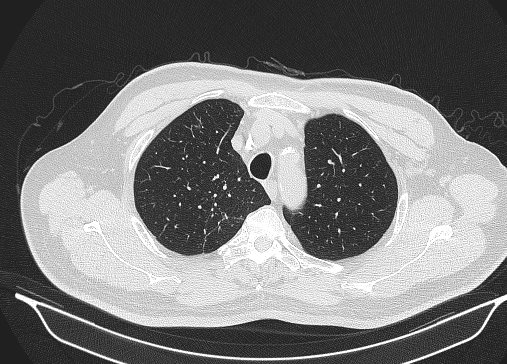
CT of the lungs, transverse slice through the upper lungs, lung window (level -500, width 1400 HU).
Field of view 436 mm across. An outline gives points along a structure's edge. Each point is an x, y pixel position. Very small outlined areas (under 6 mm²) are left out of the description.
Description: This slice shows a nodule within the upper right lung, posteriorly, about 1.9 x 1.3 cm. This slice lies near the lower end of the tumor. Its outline runs through (222, 214) (225, 214) (226, 218) (241, 219) (241, 222) (234, 222) (233, 226) (230, 226) (226, 221) (224, 224) (221, 224).